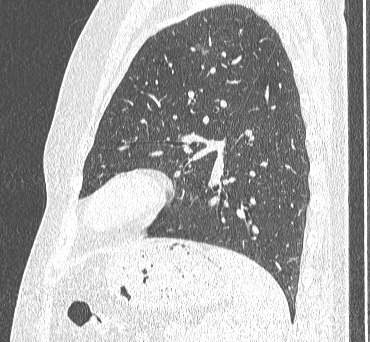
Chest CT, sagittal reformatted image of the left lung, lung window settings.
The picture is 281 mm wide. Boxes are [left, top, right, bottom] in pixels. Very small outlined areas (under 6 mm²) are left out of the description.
{"findings": "The outlined tumor is cut in two separate parts on this plane. The tumor lies within the upper left lung, with aerated lung around it. Part 1 measures about 1.4 x 1.0 cm. Part 2 measures about 6 x 3 mm.", "position": "Part 1. Its bounding box is [195, 41, 209, 56]. Part 2. Location on the image: [208, 34, 211, 41].", "impression": "Primary lung cancer should be considered."}